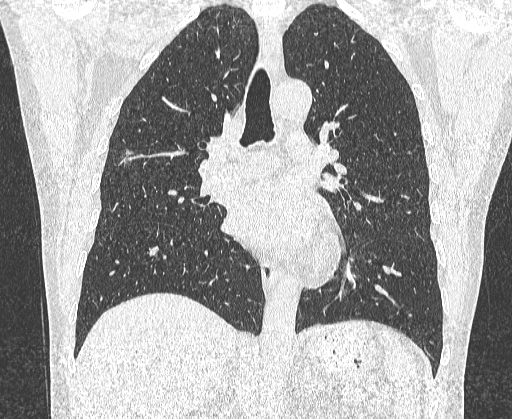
CT of the chest, coronal reformatted image, lung window settings.
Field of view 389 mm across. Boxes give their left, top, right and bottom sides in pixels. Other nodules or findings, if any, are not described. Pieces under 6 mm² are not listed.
{"findings": "Nodule within the mid right lung, with aerated lung around it, about 1.4 x 1.3 cm in this plane.", "position": "It lies within left=120, top=149, right=134, bottom=164.", "impression": "Suspicious for primary lung cancer."}